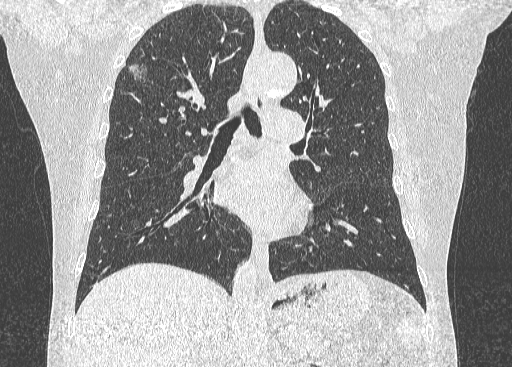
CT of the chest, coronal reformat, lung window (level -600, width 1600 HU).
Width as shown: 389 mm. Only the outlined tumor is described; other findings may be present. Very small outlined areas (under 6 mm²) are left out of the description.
A nodule is seen within the right lung, with aerated lung around it; it measures about 1.5 x 1.3 cm here. Concerning for primary lung cancer.